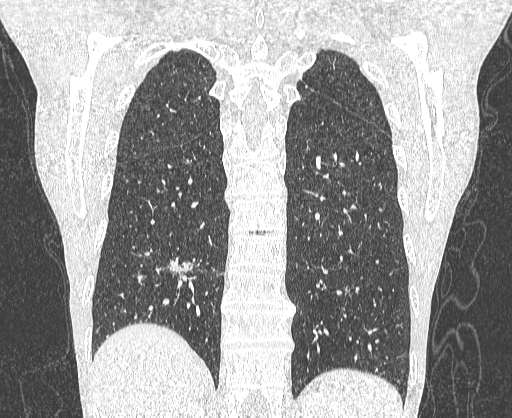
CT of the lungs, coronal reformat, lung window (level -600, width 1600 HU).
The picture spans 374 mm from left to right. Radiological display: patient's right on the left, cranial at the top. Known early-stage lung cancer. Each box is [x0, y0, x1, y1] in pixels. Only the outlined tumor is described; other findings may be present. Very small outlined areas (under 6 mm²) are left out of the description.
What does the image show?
A lesion is seen in the lower right lung, surrounded by aerated lung; it measures about 21 x 18 mm here. In keeping with the known early-stage lung cancer.
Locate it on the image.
Position: [167, 257, 193, 282].